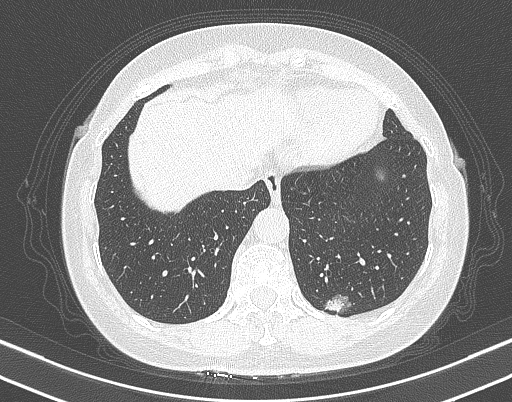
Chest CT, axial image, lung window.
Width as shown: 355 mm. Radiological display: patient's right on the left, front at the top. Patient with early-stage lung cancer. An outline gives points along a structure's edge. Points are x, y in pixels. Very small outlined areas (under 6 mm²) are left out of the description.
Nodule within the lower left lung, toward the back, about 18 by 13 mm in this plane. Its outline runs through (335, 295) (347, 297) (347, 301) (350, 303) (350, 311) (336, 312) (334, 309) (326, 309) (326, 303). In keeping with the known early-stage lung cancer.